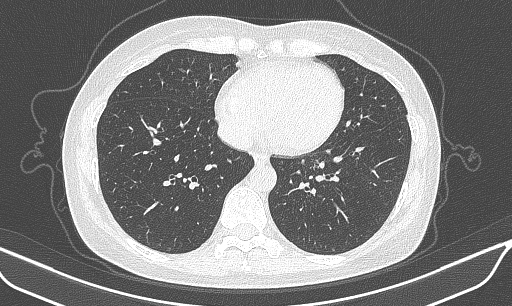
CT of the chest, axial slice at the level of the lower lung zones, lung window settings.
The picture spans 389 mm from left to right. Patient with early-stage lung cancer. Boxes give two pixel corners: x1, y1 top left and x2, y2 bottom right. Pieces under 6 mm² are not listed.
{"findings": "There is a nodule within the lower left lung, with aerated lung around it, measuring about 8 by 7 mm on this slice.", "position": "x1=366 y1=177 x2=375 y2=185.", "impression": "In keeping with the known early-stage lung cancer."}